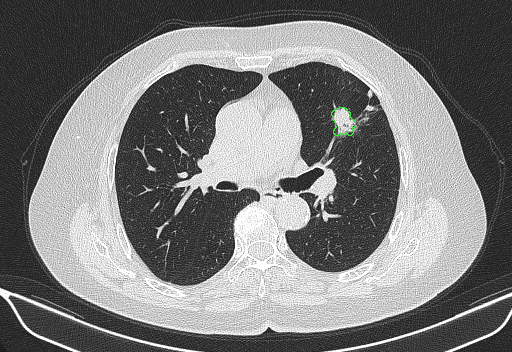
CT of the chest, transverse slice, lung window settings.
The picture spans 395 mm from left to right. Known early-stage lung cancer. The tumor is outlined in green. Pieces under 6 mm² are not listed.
Solid nodule in the mid left lung, surrounded by aerated lung, anteriorly, about 23 x 18 mm in this plane. In keeping with the known early-stage lung cancer.